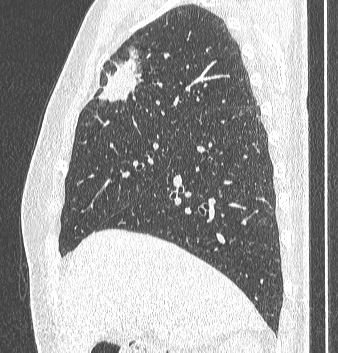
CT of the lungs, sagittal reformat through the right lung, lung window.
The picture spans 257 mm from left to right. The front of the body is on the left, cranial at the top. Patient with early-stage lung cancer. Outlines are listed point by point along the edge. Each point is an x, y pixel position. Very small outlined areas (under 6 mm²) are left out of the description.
There is a solid nodule in the upper right lung, surrounded by aerated lung, toward the front, measuring about 48 by 26 mm on this plane. Its outline runs through (131, 51) (137, 58) (142, 73) (141, 82) (128, 95) (128, 102) (125, 99) (123, 102) (116, 100) (114, 103) (107, 99) (96, 102) (100, 99) (106, 76) (112, 74) (117, 62) (121, 62). This is the known early-stage lung cancer.